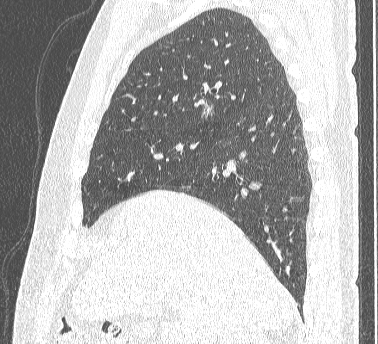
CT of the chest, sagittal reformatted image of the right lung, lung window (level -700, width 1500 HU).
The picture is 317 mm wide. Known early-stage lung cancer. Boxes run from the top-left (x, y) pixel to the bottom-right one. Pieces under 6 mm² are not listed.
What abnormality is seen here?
There is a nodule in the right lung, surrounded by aerated lung, measuring about 14 by 13 mm on this plane. This is the known early-stage lung cancer.
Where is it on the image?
Its bounding box is (201, 103) to (214, 117).